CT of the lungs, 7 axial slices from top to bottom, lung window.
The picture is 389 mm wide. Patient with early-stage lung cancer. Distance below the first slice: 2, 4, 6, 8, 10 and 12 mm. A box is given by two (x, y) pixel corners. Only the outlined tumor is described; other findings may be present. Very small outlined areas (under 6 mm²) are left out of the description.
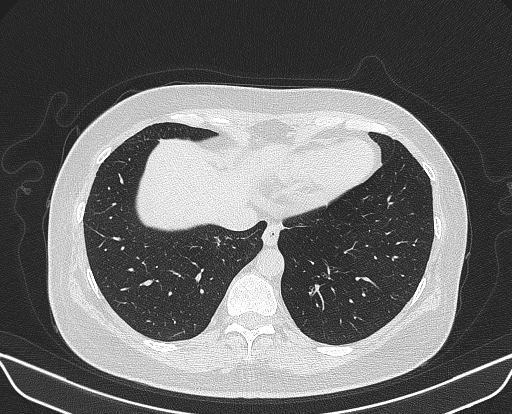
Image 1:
There is a nodule in the lower right lung, measuring about 1.5 x 1.2 cm on this slice.
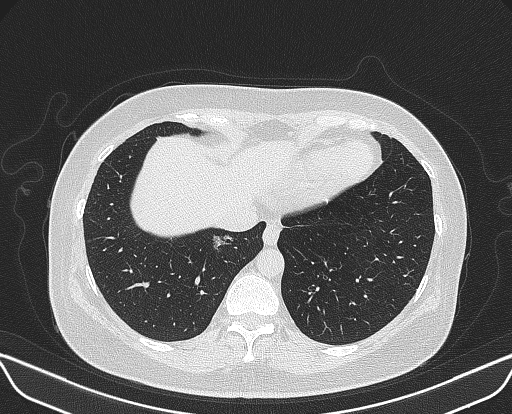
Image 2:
The nodule measures about 1.6 x 1.4 cm here.
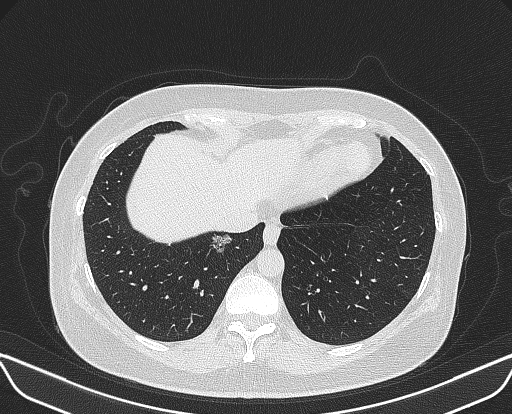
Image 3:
A nodule is seen in the lower right lung; it measures about 1.7 x 1.5 cm here.
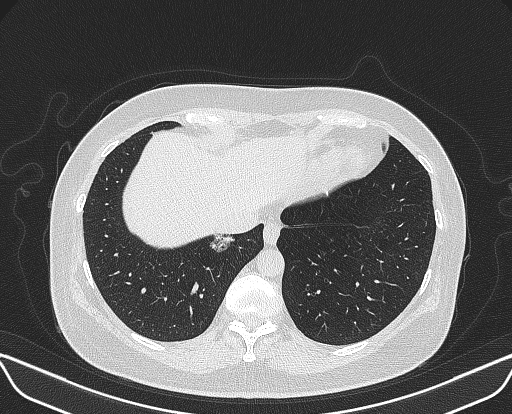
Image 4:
It measures about 19 by 15 mm on this slice.
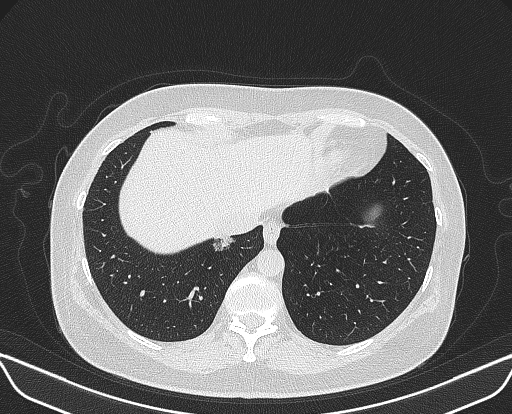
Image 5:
At this level it is about 19 by 13 mm.
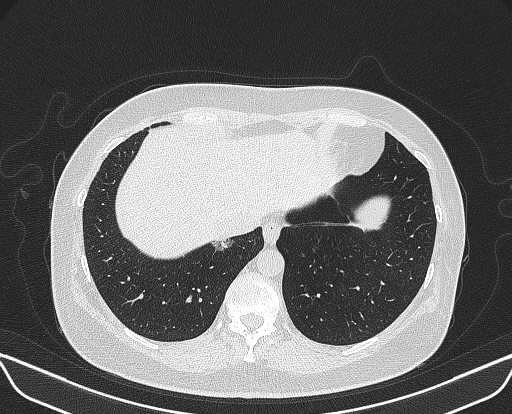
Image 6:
The nodule measures about 18 by 10 mm here.
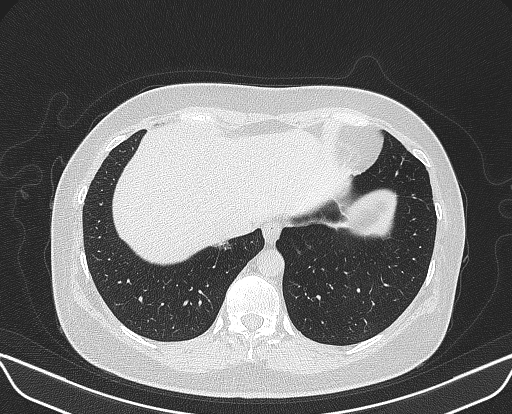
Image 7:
It measures about 13 x 8 mm on this slice. It lies within (215, 241)-(231, 251).
Summary: The nodule measures 1.9 x 1.5 cm at its widest and spans 18 mm craniocaudally. This is the known early-stage lung cancer.